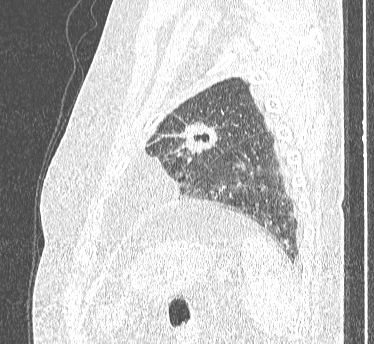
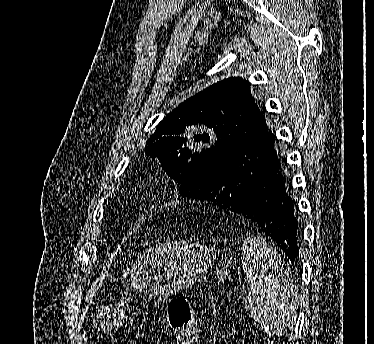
CT of the lungs, sagittal reformat of the left lung, shown in a lung window and a soft-tissue window.
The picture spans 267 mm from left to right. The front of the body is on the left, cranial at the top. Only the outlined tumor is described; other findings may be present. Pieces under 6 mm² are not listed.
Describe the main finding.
A nodule is seen in the mid left lung, surrounded by aerated lung; it measures about 26 x 25 mm here. Primary lung cancer should be considered.